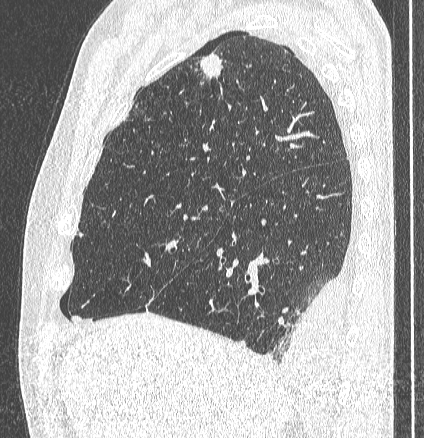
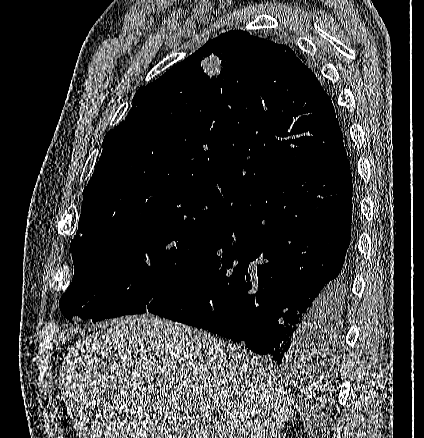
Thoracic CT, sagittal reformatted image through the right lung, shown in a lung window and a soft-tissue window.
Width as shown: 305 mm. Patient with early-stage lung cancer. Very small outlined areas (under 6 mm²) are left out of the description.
A nodule is seen in the upper right lung, surrounded by aerated lung, toward the front; it measures about 1.9 x 1.6 cm here. It has a median density of about 20 HU. This is the known early-stage lung cancer.